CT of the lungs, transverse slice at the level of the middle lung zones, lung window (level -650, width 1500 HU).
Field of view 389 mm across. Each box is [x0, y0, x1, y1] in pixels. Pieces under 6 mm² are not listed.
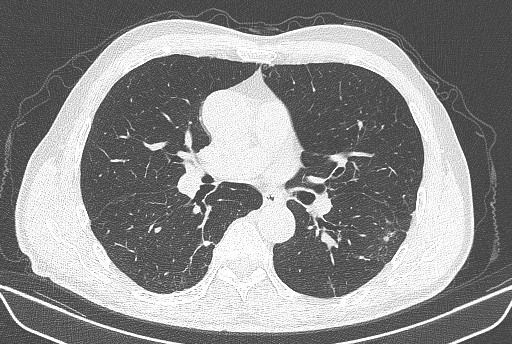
The outlined tumor is cut in two separate parts on this slice. The tumor lies in the mid left lung, surrounded by aerated lung, toward the back. Part 1 measures about 11 x 7 mm. Part 2 measures about 4 x 3 mm. The tumor is larger on the slices below. Part 1. Location on the image: [383, 232, 395, 242]. Part 2. Position: [388, 226, 390, 230].